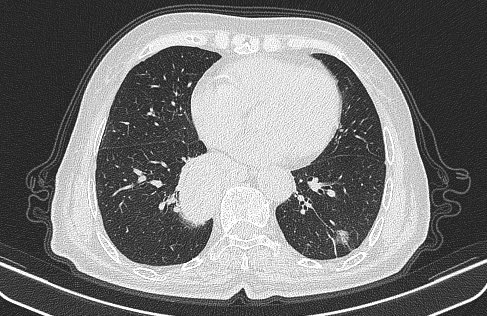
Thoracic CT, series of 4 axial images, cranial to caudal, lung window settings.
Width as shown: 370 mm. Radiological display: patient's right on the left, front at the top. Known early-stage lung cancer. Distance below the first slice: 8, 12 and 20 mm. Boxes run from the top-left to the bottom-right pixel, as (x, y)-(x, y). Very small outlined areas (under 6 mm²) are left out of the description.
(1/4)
A lesion is seen in the lower left lung, surrounded by aerated lung, toward the back; it measures about 1.4 x 1.2 cm here. Position: (333, 230)-(349, 245).
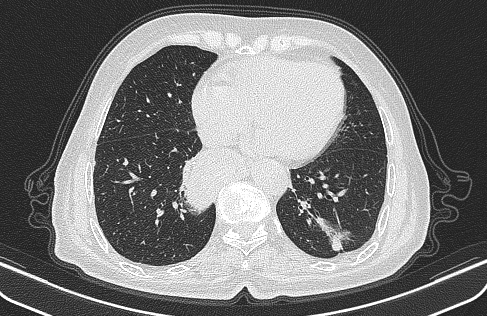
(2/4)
It measures about 30 by 18 mm on this slice.
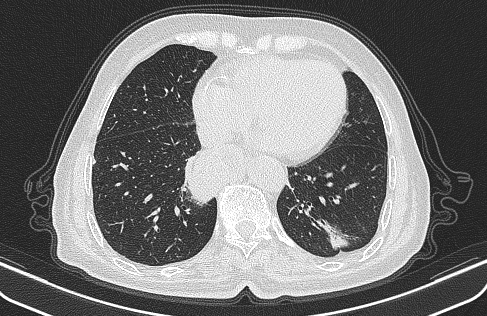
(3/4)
It measures about 30 by 18 mm on this slice.
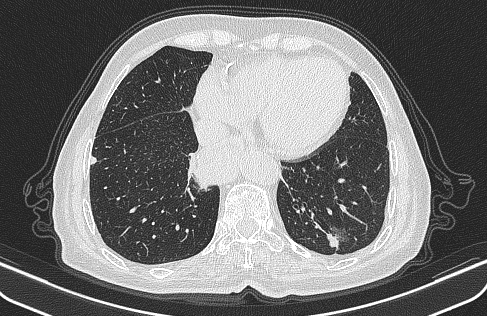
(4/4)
It measures about 16 x 11 mm on this slice. The tumor is larger on the slices above.
Impression: The mass measures 3.0 x 1.8 cm at its widest and spans 27 mm craniocaudally. In keeping with the known early-stage lung cancer.